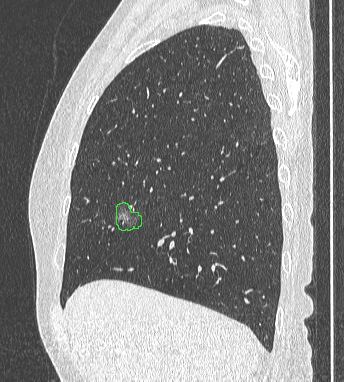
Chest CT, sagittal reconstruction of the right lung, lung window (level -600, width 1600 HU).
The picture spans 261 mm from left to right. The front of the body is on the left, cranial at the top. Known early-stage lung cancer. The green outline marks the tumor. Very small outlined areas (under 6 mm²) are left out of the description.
{"findings": "A nodule is seen in the right lung, surrounded by aerated lung; it measures about 23 x 18 mm here.", "impression": "In keeping with the known early-stage lung cancer."}